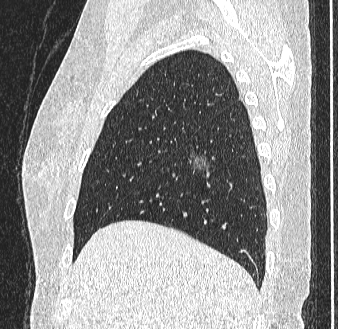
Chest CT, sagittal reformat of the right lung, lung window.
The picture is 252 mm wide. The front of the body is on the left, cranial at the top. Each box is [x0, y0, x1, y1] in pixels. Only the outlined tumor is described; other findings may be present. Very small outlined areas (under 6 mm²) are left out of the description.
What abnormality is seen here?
Nodule within the right lung, with aerated lung around it, about 19 by 16 mm in this plane. Concerning for primary lung cancer.
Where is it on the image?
Its bounding box is [189, 149, 209, 170].